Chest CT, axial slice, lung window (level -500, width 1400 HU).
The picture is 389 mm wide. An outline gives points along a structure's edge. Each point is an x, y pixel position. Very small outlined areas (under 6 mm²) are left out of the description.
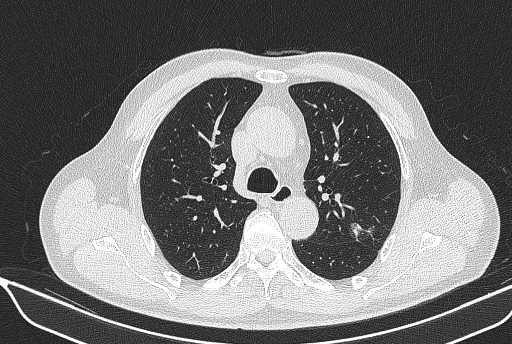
{"findings": "This slice shows a nodule within the left lung, with aerated lung around it, toward the back, about 21 by 16 mm.", "position": "Its edge follows 353,222 355,225 356,223 358,223 362,227 368,227 376,233 374,233 369,239 367,238 361,241 359,240 358,244 358,240 357,239 356,242 355,237 353,235 352,238 351,229 350,235 350,225.", "impression": "Suspicious for primary lung cancer."}